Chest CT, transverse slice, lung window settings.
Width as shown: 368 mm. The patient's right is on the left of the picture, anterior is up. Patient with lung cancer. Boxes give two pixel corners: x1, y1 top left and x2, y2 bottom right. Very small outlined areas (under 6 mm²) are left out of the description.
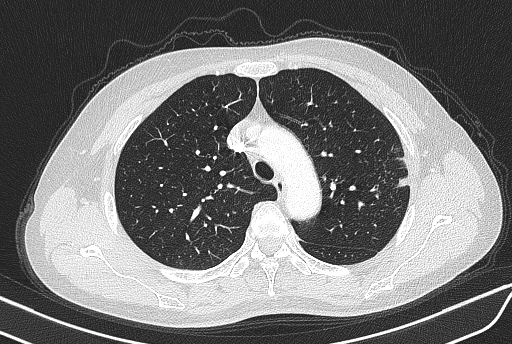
Findings: A lesion is seen within the upper left lung; it measures about 12 x 9 mm here. The tumor is larger on the slices below. Location on the image: x1=399 y1=173 x2=409 y2=187.